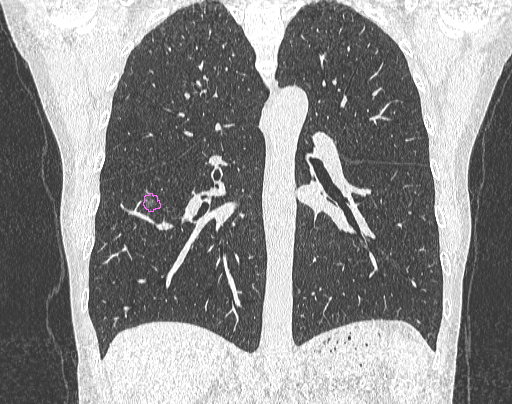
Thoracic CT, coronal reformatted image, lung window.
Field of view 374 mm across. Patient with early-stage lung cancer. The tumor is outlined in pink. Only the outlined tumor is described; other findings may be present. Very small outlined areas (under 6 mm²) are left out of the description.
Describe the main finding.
This plane shows a nodule in the mid right lung, surrounded by aerated lung, about 13 by 12 mm. This is the known early-stage lung cancer.